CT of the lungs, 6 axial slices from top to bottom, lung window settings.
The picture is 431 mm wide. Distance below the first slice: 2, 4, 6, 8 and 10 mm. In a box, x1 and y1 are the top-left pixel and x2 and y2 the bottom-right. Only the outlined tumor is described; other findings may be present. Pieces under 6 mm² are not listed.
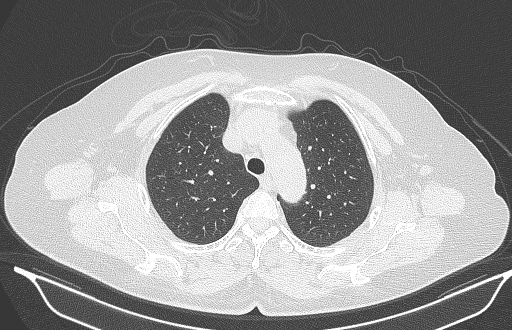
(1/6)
This slice shows a nodule within the upper right lung, with aerated lung around it, toward the back, about 9 x 8 mm. It lies within x1=172 y1=204 x2=180 y2=214.
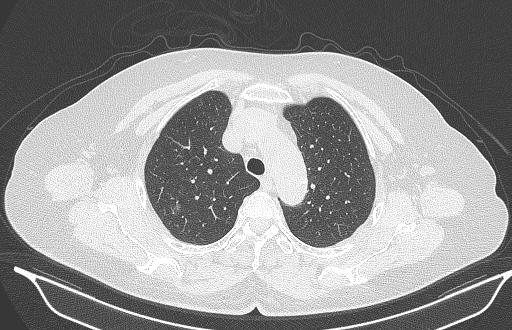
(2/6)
The nodule measures about 11 by 9 mm here. Location on the image: x1=171 y1=203 x2=181 y2=215.
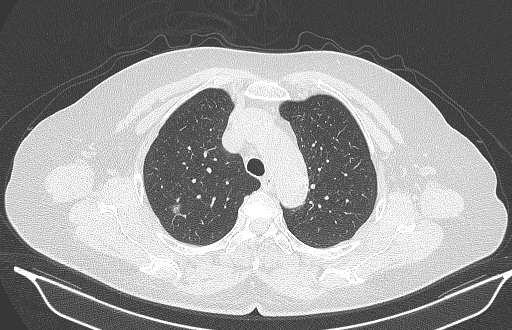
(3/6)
The nodule measures about 1.2 x 1.0 cm here. Position: x1=170 y1=203 x2=181 y2=216.
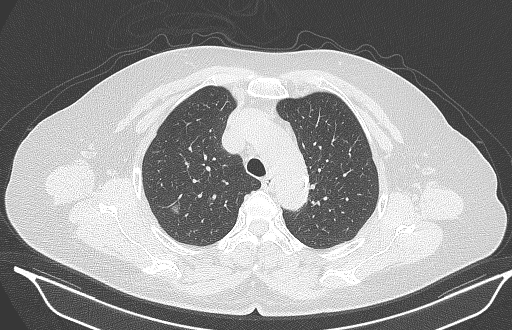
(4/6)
The nodule measures about 12 x 10 mm here. Position: x1=170 y1=203 x2=181 y2=216.
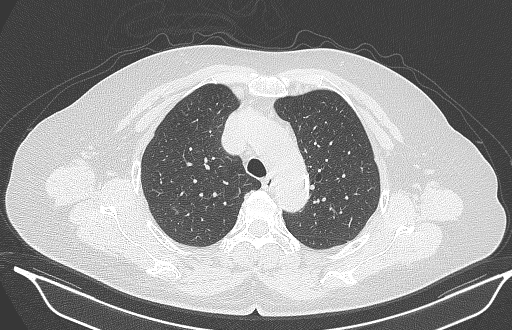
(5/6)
At this level it is about 9 x 8 mm. Its bounding box is x1=173 y1=206 x2=180 y2=215.
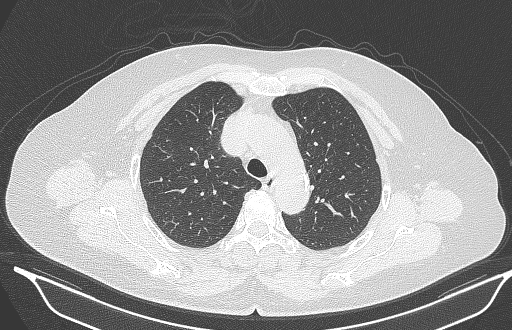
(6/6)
The nodule measures about 7 by 5 mm here. The tumor is larger on the slices above. Position: x1=174 y1=207 x2=179 y2=214.
Impression: The nodule measures 1.2 x 1.0 cm at its widest and spans 13 mm craniocaudally. Primary lung cancer should be considered.